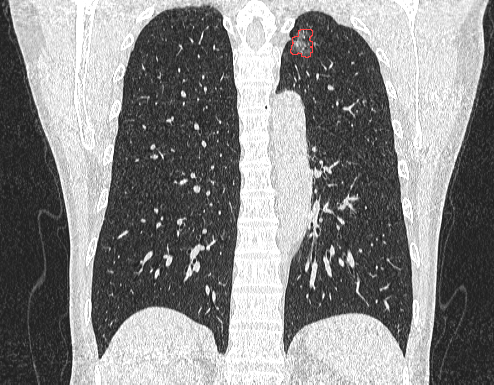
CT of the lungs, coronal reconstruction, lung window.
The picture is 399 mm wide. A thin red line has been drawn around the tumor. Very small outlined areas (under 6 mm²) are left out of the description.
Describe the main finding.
A nodule is seen within the upper left lung, with aerated lung around it; it measures about 24 x 19 mm here. Suspicious for primary lung cancer.